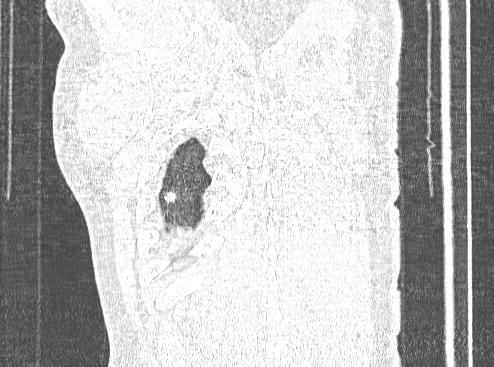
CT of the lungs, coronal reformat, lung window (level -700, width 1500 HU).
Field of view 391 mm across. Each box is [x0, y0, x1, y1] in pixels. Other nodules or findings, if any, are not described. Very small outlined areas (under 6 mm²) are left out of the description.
- Findings: A solid nodule is seen within the right lung, with aerated lung around it; it measures about 12 by 12 mm here.
- Position: [163, 190, 176, 203].
- Impression: Suspicious for primary lung cancer.